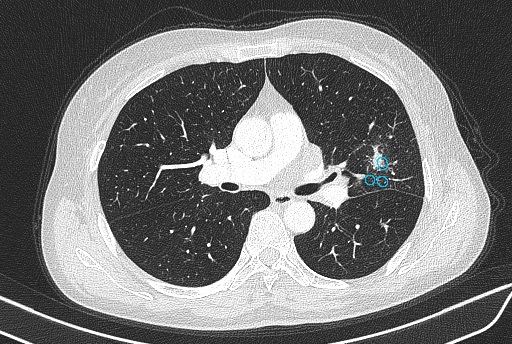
CT of the lungs, axial slice through the mid lungs, lung window.
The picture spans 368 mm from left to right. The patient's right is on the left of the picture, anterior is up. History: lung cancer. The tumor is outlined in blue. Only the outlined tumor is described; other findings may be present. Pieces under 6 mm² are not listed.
Three separate areas of tumor are outlined on this slice. The tumor lies in the mid left lung. Part 1 measures about 8 x 6 mm. Part 2 measures about 7 by 6 mm. Part 3 measures about 6 by 6 mm. This slice lies near the lower end of the tumor.